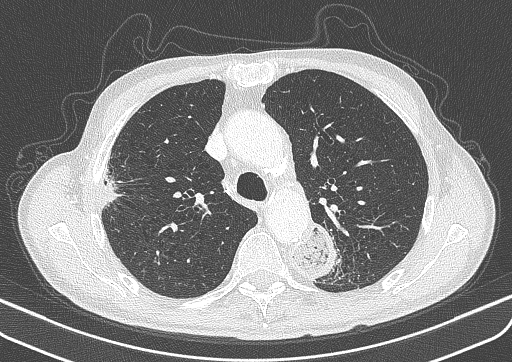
Chest CT, 7 axial slices from top to bottom, lung window (level -600, width 1600 HU).
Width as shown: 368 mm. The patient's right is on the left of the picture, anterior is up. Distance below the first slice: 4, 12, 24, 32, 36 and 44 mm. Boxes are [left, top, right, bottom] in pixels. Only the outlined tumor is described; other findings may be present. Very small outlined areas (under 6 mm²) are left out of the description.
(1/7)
There is a lesion within the right lung, measuring about 2.3 x 1.4 cm on this slice. Position: [101, 175, 118, 205].
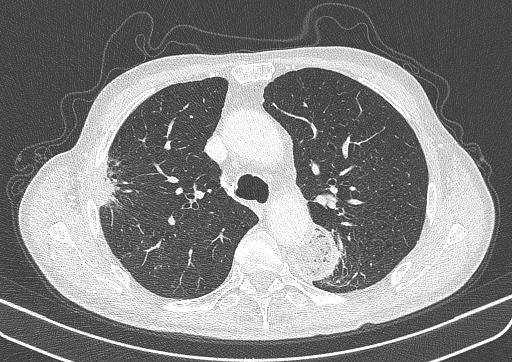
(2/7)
It measures about 23 x 16 mm on this slice. Position: [99, 174, 119, 205].
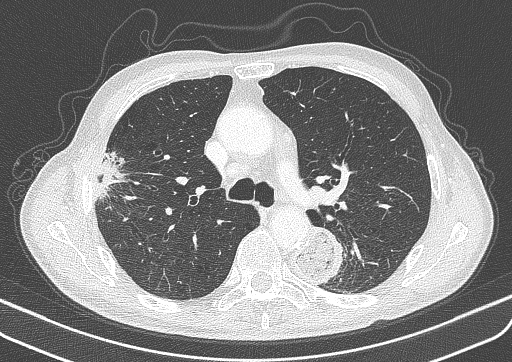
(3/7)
A mass is seen within the mid right lung; it measures about 3.9 x 2.0 cm here. Its bounding box is [94, 152, 125, 203].
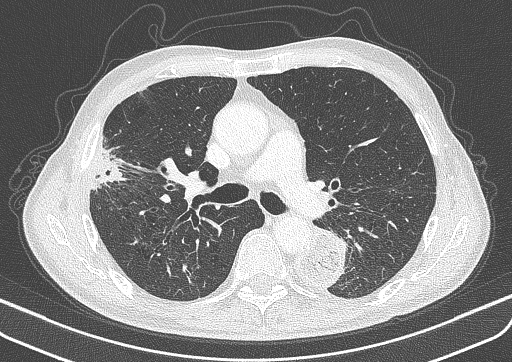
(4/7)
It measures about 29 x 24 mm on this slice. It lies within [93, 150, 120, 186].
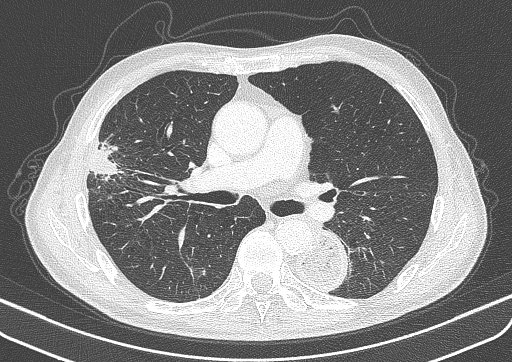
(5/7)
The lesion measures about 2.6 x 2.3 cm here. It lies within [90, 143, 118, 175].
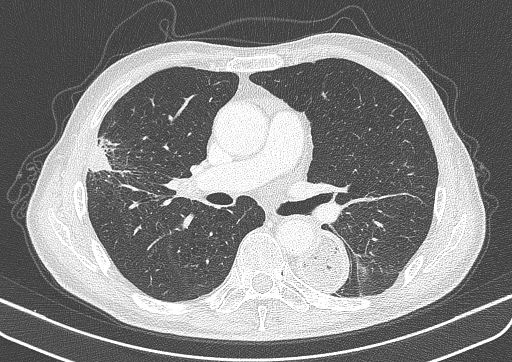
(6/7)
At this level it is about 23 x 21 mm. Its bounding box is [88, 143, 114, 172].
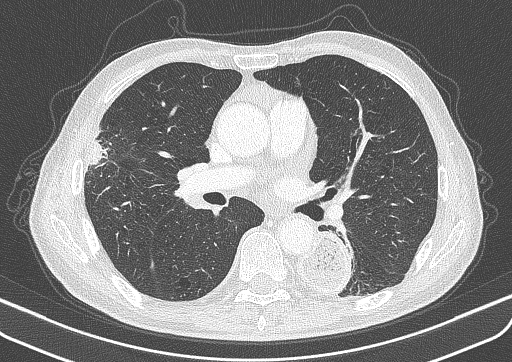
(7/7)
The lesion measures about 1.7 x 1.4 cm here. The tumor is larger on the slices above. It lies within [90, 144, 110, 164].
IMPRESSION: Mass measuring 3.9 x 2.0 cm on its widest slice and 55 mm from top to bottom, volume about 18 mL. Primary lung cancer should be considered.